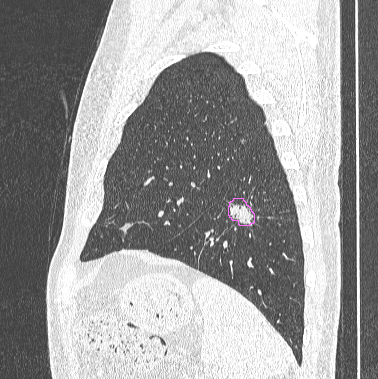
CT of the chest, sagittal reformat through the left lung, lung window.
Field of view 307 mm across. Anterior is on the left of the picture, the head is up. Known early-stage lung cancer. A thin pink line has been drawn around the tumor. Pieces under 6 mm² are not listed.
{"findings": "Solid nodule in the left lung, surrounded by aerated lung, about 2.4 x 1.7 cm in this plane.", "impression": "This is the known early-stage lung cancer."}